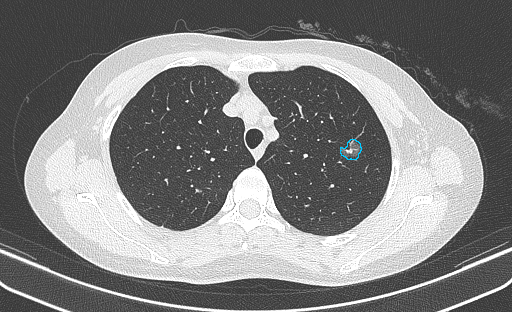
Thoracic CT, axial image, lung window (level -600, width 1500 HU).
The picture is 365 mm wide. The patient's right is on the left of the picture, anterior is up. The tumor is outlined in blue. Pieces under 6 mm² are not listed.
Nodule in the upper left lung, surrounded by aerated lung, about 15 by 13 mm in this plane. Suspicious for primary lung cancer.